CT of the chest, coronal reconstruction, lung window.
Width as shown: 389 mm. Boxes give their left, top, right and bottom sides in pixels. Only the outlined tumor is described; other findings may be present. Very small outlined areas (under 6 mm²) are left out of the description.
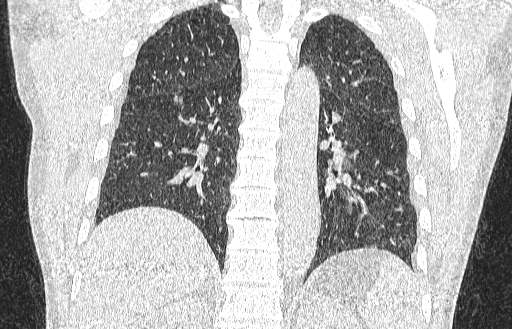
This plane shows a nodule in the right lung, surrounded by aerated lung, about 10 by 8 mm. It lies within left=174, top=95, right=183, bottom=106. Suspicious for primary lung cancer.